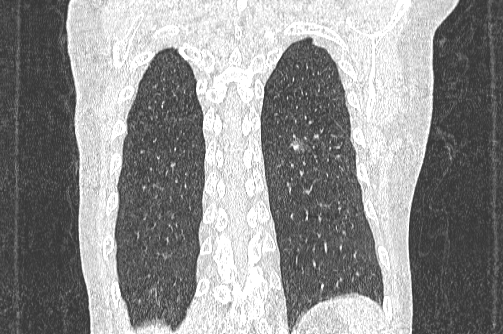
Thoracic CT, coronal reformat, lung window.
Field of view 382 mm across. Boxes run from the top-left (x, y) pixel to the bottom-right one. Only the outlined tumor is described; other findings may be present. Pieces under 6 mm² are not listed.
A nodule is seen in the mid left lung, surrounded by aerated lung; it measures about 13 by 10 mm here. It lies within (290, 134) to (302, 149). Suspicious for primary lung cancer.